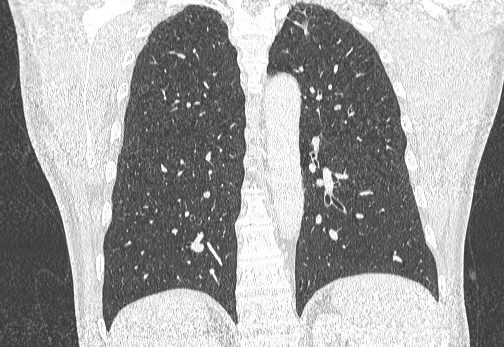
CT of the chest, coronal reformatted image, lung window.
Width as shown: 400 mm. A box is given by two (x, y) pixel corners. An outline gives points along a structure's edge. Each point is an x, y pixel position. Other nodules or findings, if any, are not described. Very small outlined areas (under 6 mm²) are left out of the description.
Two separate areas of tumor are outlined on this plane. The tumor lies within the upper left lung. Part 1 measures about 14 by 13 mm. Part 2 measures about 4 by 4 mm. This plane passes near the tumor's edge. Part 1. Its edge follows (303, 14) (306, 16) (308, 21) (306, 31) (304, 29) (301, 29) (296, 24) (293, 23) (294, 19) (297, 19) (299, 23) (300, 21) (302, 21). Part 2. Position: (308, 30)-(311, 33).